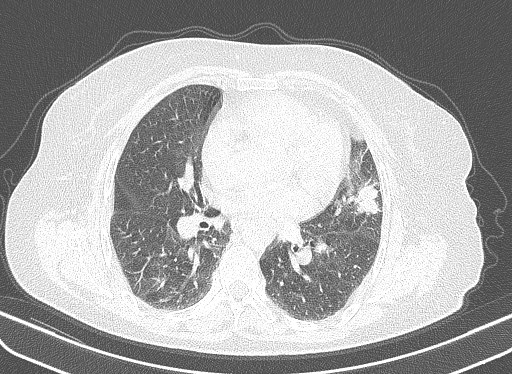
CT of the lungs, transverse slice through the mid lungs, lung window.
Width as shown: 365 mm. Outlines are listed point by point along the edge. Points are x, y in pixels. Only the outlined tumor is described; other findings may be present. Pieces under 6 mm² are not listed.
There is a nodule within the mid left lung, measuring about 22 x 21 mm on this slice. Its edge follows 365,186 373,188 377,192 375,203 379,206 379,208 377,212 371,215 362,213 358,209 354,210 352,208 352,205 357,201 356,197 360,193 362,188. Primary lung cancer should be considered.